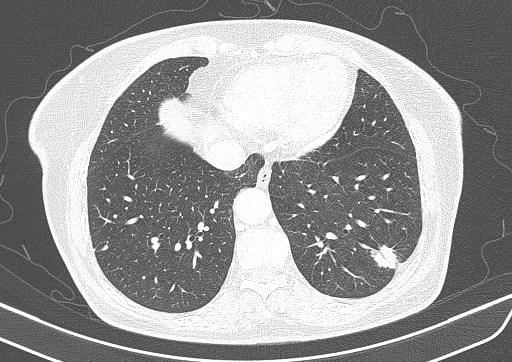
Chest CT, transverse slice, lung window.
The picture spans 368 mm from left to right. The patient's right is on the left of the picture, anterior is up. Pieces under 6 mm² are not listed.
Description: Solid nodule in the lower left lung, surrounded by aerated lung, toward the back, about 2.5 x 1.8 cm in this plane.
Summary: Suspicious for primary lung cancer.